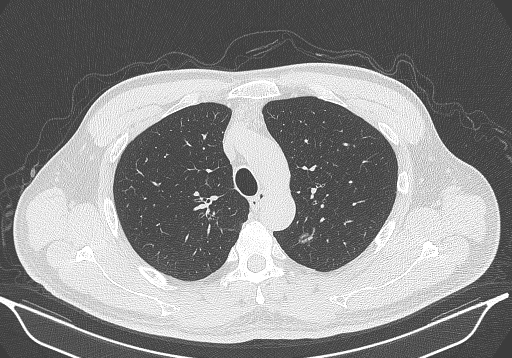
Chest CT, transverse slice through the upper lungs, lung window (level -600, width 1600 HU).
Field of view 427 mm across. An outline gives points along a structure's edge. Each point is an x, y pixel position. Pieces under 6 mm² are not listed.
There is a nodule within the upper left lung, with aerated lung around it, posteriorly, measuring about 1.7 x 1.4 cm on this slice. Its edge follows 311,229 314,231 312,234 314,239 312,246 309,247 306,244 305,245 300,244 299,239 301,238 301,234 302,233 310,234 311,232 309,231. Primary lung cancer should be considered.